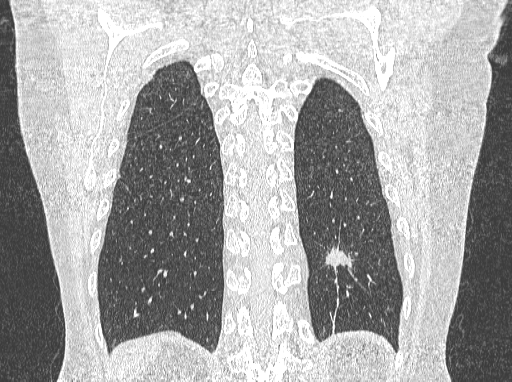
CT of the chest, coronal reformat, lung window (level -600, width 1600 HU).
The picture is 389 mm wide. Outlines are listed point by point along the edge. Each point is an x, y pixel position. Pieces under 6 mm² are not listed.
- Findings: A solid nodule is seen in the lower left lung, surrounded by aerated lung; it measures about 22 by 19 mm here.
- Position: (333, 245) (338, 245) (340, 249) (345, 249) (347, 253) (350, 253) (352, 257) (352, 262) (350, 264) (344, 264) (341, 269) (335, 269) (332, 264) (327, 264) (325, 261) (325, 258) (329, 250) (332, 249).
- Impression: Primary lung cancer should be considered.